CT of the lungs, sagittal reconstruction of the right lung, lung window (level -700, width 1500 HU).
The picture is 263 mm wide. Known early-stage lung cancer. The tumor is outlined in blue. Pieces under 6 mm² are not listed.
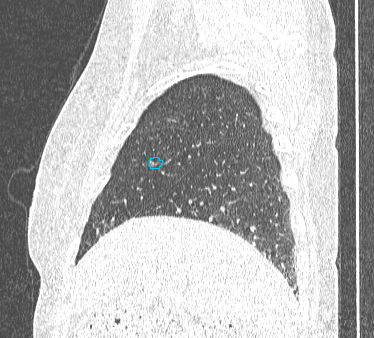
A nodule is seen within the right lung, with aerated lung around it; it measures about 9 by 8 mm here. In keeping with the known early-stage lung cancer.